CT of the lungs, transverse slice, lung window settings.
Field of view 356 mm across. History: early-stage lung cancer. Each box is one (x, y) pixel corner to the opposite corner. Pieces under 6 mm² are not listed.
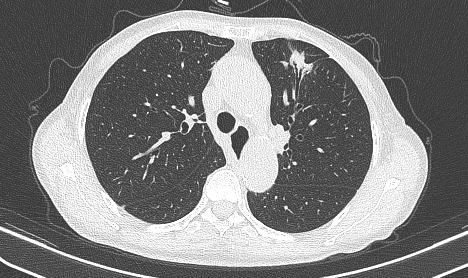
There is a nodule in the left lung, surrounded by aerated lung, anteriorly, measuring about 2.3 x 1.7 cm on this slice. Its bounding box is (289, 50) to (313, 77). In keeping with the known early-stage lung cancer.